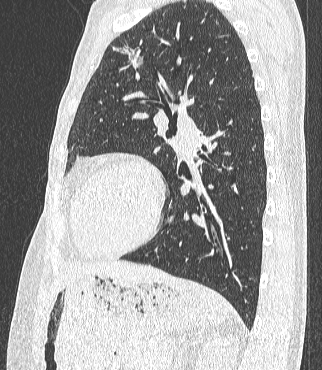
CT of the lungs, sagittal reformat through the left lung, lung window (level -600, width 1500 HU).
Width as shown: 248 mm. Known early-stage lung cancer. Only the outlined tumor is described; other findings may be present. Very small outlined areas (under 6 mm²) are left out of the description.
On this image: There is a nodule in the upper left lung, surrounded by aerated lung, anteriorly, measuring about 27 by 25 mm on this plane.
IMPRESSION: This is the known early-stage lung cancer.